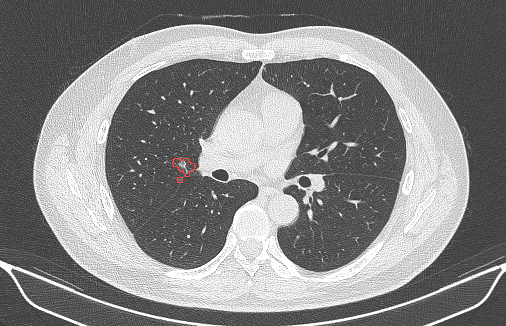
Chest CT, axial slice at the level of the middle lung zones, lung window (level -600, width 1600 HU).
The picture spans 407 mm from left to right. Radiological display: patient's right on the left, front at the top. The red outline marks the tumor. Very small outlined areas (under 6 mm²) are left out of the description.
On this image: Two separate areas of tumor are outlined on this slice. The tumor lies within the mid right lung, with aerated lung around it. Part 1 measures about 1.8 x 1.4 cm. Part 2 measures about 4 x 4 mm.
Summary: Suspicious for primary lung cancer.